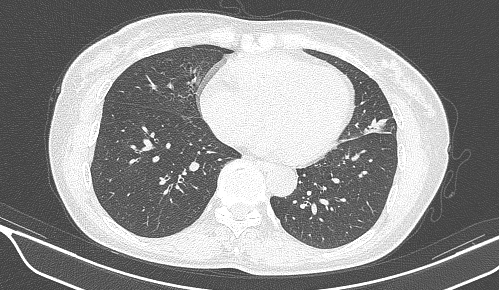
CT of the chest, axial slice, lung window.
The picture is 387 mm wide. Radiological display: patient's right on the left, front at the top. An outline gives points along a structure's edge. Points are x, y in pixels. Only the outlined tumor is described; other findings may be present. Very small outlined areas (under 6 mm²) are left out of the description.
Description: A nodule is seen in the lower left lung, surrounded by aerated lung; it measures about 21 x 17 mm here. Its outline runs through 374,117 376,117 377,122 379,119 387,120 387,122 383,126 388,131 386,134 383,134 381,132 379,133 372,132 368,134 365,133 364,131 365,128 370,125.
Conclusion: Suspicious for primary lung cancer.